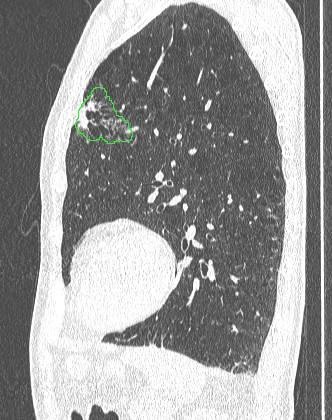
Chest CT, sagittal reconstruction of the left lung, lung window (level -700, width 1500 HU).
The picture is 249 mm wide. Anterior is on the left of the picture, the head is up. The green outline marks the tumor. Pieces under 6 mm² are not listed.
FINDINGS: This plane shows a mass within the left lung, toward the front, about 4.6 x 3.4 cm.
IMPRESSION: Suspicious for primary lung cancer.